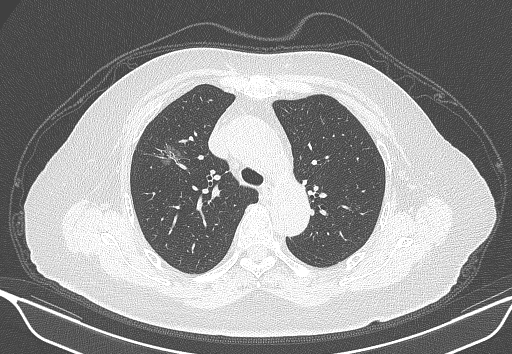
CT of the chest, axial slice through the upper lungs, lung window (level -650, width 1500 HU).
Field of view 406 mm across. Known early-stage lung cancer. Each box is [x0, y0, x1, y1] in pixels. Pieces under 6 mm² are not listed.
Findings: There is a nodule within the upper right lung, with aerated lung around it, measuring about 2.2 x 1.7 cm on this slice. Position: [161, 145, 184, 168].
Summary: This is the known early-stage lung cancer.